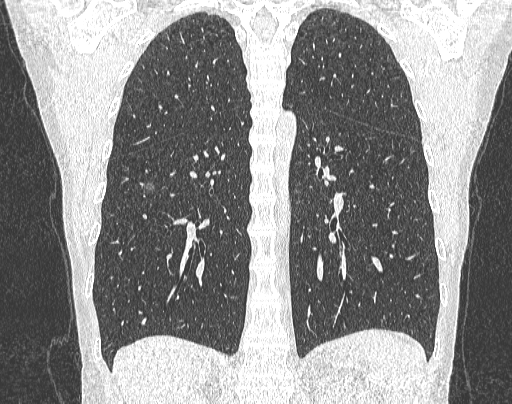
Chest CT, coronal reformat, lung window settings.
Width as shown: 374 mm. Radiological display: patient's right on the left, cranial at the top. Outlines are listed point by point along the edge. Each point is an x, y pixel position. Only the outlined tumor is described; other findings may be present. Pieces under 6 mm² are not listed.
There is a nodule in the mid right lung, surrounded by aerated lung, measuring about 13 by 11 mm on this plane. Its edge follows (145, 182) (153, 183) (156, 186) (153, 195) (152, 193) (147, 198) (143, 192) (143, 185). Suspicious for primary lung cancer.